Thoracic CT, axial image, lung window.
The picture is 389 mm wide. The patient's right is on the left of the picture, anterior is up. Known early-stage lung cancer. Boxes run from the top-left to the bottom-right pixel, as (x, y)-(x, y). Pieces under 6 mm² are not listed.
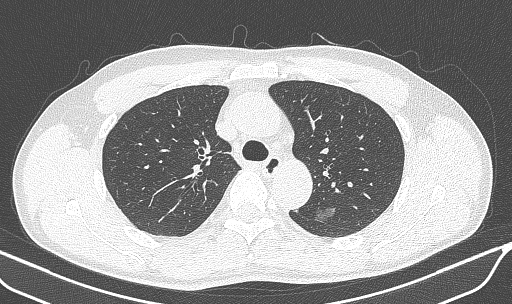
This slice shows a pure ground-glass nodule within the left lung, with aerated lung around it, posteriorly, about 18 x 12 mm. It lies within (316, 206)-(336, 222). This is the known early-stage lung cancer.